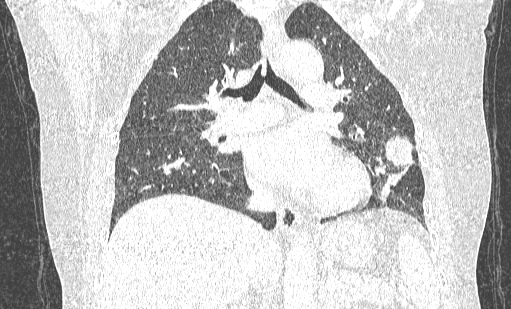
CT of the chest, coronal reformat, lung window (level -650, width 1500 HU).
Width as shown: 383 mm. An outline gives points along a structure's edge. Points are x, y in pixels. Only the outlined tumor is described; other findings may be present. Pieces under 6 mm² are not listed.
Solid lesion in the left lung, about 29 by 24 mm in this plane. Its outline runs through 401,131 404,135 406,135 406,138 408,139 409,142 412,143 412,152 414,156 412,166 410,164 407,164 406,166 399,166 397,163 395,167 393,164 388,162 387,159 385,140 388,137 397,135. Suspicious for primary lung cancer.